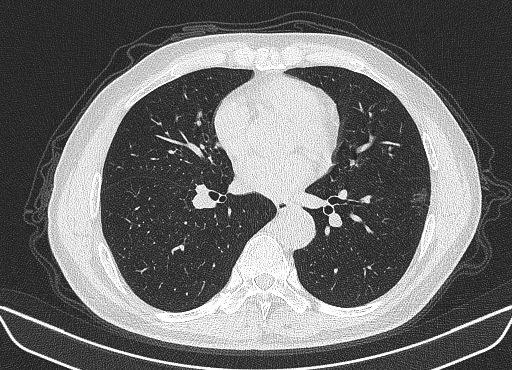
Chest CT, axial slice at the level of the middle lung zones, lung window (level -500, width 1400 HU).
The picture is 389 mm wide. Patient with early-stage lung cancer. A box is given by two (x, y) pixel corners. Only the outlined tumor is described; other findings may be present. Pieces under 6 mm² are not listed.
On this image: A nodule is seen within the mid left lung; it measures about 12 x 9 mm here. Location on the image: (415, 191)-(428, 204).
Summary: In keeping with the known early-stage lung cancer.